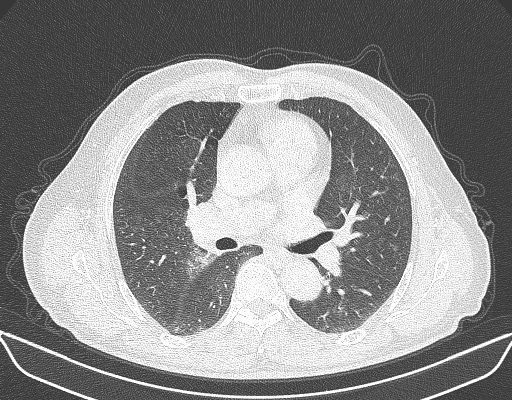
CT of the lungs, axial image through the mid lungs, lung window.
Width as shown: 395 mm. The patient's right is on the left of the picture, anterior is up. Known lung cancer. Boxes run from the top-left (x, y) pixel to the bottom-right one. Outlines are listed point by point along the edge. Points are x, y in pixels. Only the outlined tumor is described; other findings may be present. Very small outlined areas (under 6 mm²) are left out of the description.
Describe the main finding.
Three separate areas of tumor are outlined on this slice. The tumor lies in the mid right lung, posteriorly. Part 1 measures about 16 x 11 mm. Part 2 measures about 17 by 8 mm. Part 3 measures about 7 x 7 mm. The tumor is larger on the slices above.
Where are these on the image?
Part 1. Position: (212, 265) to (226, 284). Part 2. Its edge follows 199,272 202,272 212,285 212,288 210,290 207,290 200,282 197,277 197,274. Part 3. Location on the image: (200, 259) to (207, 266).